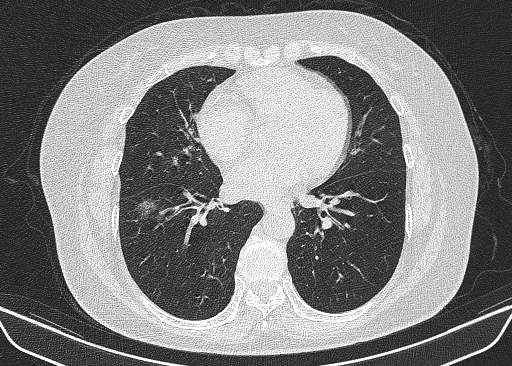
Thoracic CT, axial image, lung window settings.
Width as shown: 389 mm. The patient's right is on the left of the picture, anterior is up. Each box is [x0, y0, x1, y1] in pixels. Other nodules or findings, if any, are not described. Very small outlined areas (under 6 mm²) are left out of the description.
- Findings: There is a nodule within the right lung, with aerated lung around it, measuring about 2.1 x 1.3 cm on this slice.
- Position: Its bounding box is [134, 198, 159, 217].
- Impression: Concerning for primary lung cancer.